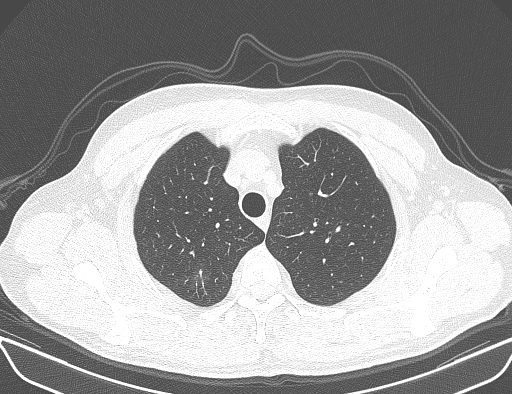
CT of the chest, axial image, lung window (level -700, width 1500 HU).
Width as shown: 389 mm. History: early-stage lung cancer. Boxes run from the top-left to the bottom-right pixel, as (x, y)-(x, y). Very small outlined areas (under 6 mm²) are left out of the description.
- Findings: Nodule within the upper right lung, with aerated lung around it, posteriorly, about 13 x 11 mm in this plane. This slice lies near the lower end of the tumor.
- Position: (192, 275)-(207, 288).